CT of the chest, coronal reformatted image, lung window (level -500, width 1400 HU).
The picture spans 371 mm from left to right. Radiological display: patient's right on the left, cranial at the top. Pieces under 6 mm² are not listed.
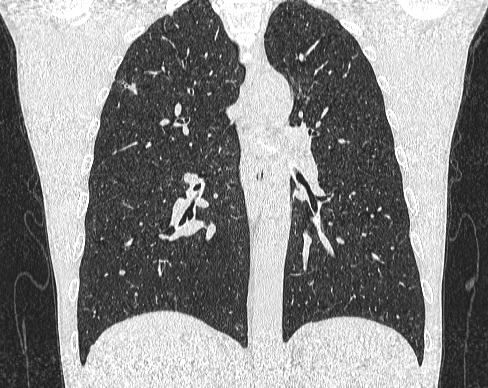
There is a nodule within the upper right lung, with aerated lung around it, measuring about 1.7 x 1.3 cm on this plane. Concerning for primary lung cancer.